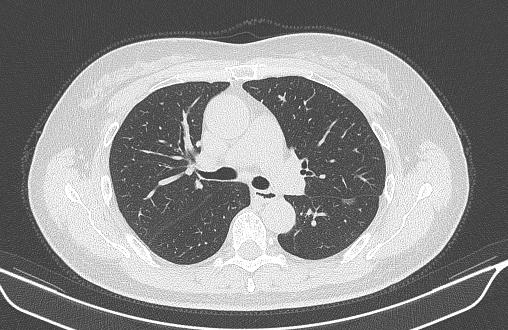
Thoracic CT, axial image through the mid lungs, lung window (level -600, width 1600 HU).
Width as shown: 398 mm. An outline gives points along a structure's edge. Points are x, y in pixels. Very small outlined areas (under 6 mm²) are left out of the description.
Description: A nodule is seen within the mid left lung, with aerated lung around it; it measures about 13 x 9 mm here. Its edge follows 345,198 347,199 353,198 355,199 356,202 353,206 351,206 349,208 347,207 344,208 342,206 341,202.
Summary: Primary lung cancer should be considered.